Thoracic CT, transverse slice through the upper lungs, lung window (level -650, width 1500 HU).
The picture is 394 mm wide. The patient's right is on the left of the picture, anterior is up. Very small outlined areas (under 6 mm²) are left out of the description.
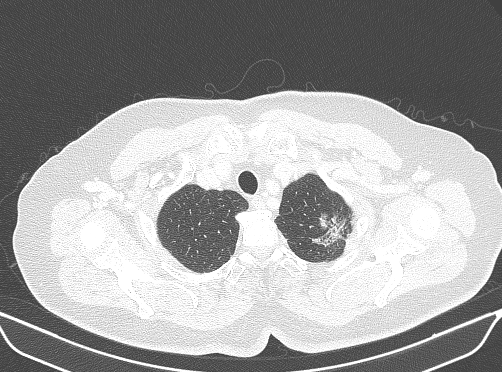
Mass in the upper left lung, surrounded by aerated lung, about 33 x 33 mm in this plane. Concerning for primary lung cancer.